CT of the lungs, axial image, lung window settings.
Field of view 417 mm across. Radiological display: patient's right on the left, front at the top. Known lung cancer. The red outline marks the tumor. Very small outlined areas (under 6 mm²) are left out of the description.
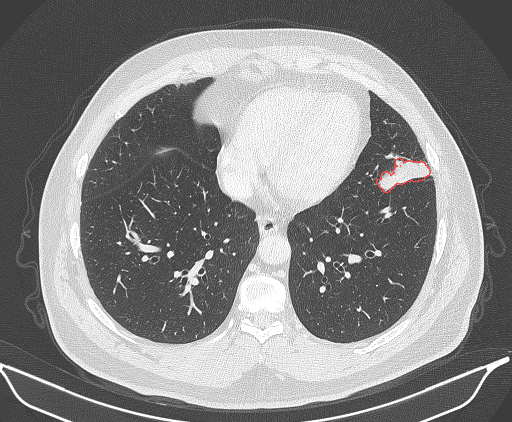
On this image: This slice shows a mass within the lower left lung, with aerated lung around it, about 44 by 24 mm.
Conclusion: This is the known lung cancer.